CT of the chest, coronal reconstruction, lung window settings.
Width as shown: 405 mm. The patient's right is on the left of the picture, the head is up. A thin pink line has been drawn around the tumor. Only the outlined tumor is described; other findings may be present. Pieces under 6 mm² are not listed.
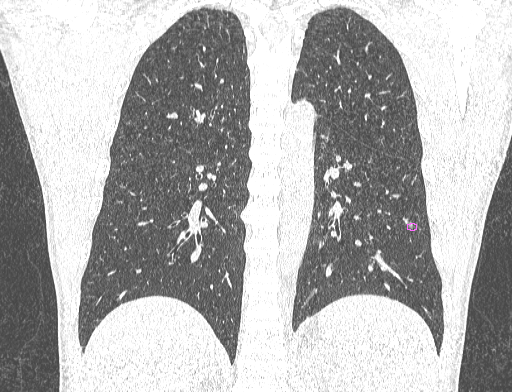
{"findings": "Nodule within the lower left lung, with aerated lung around it, about 7 by 5 mm in this plane. This plane passes near the tumor's edge."}